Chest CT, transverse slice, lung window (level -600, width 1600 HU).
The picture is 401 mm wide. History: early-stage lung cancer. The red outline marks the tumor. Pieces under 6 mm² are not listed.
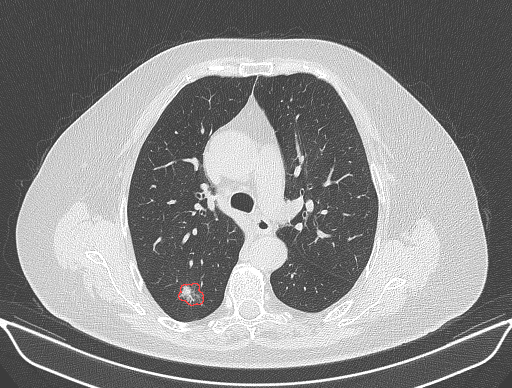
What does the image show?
This slice shows a nodule in the right lung, surrounded by aerated lung, posteriorly, about 20 by 17 mm. This is the known early-stage lung cancer.